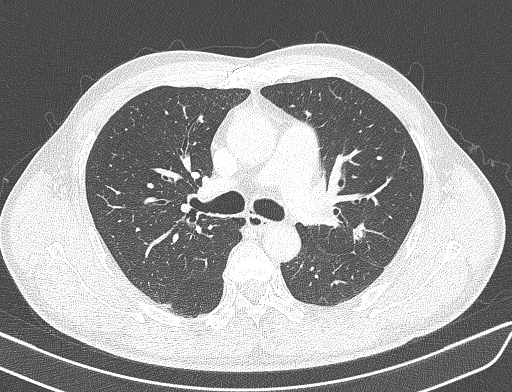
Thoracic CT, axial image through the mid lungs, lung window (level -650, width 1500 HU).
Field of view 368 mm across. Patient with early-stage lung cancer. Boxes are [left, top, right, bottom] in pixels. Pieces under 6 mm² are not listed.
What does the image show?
This slice shows a nodule in the mid left lung, surrounded by aerated lung, about 14 x 10 mm. This is the known early-stage lung cancer.
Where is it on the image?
It lies within [353, 223, 365, 240].